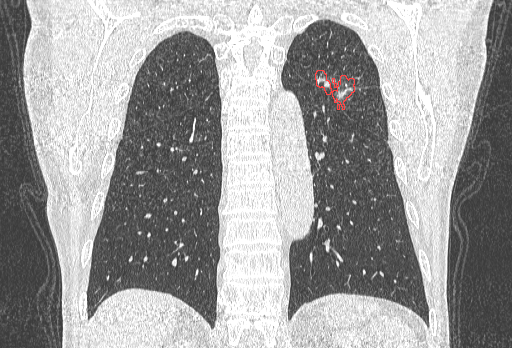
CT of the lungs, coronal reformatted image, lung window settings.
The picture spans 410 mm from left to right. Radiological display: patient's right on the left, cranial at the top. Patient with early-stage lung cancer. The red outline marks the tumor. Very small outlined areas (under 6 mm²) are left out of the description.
Findings: The outlined tumor is cut in two separate parts on this plane. The tumor lies in the upper left lung, surrounded by aerated lung. Part 1 measures about 26 x 17 mm. Part 2 measures about 20 x 10 mm.
IMPRESSION: This is the known early-stage lung cancer.